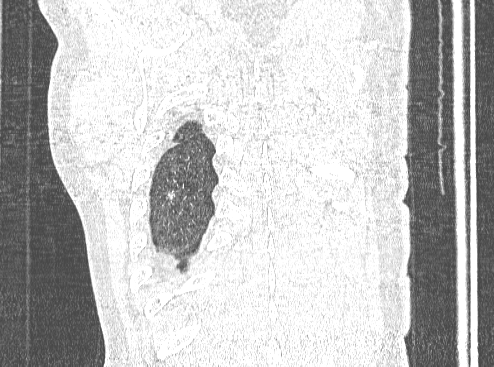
CT of the chest, coronal reconstruction, lung window (level -700, width 1500 HU).
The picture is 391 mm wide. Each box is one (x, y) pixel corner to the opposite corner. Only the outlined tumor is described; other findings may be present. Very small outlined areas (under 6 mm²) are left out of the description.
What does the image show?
There is a nodule within the right lung, with aerated lung around it, measuring about 6 by 5 mm on this plane. This plane passes near the tumor's edge.
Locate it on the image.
Location on the image: (168, 192) to (173, 199).